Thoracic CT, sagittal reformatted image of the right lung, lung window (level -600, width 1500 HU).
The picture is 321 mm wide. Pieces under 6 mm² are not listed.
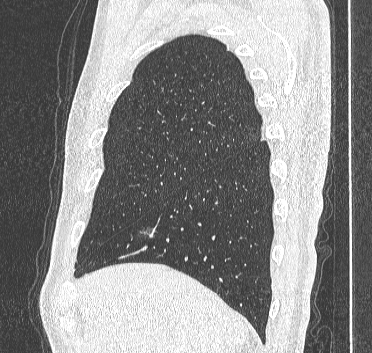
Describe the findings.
This plane shows a ground-glass nodule within the lower right lung, with aerated lung around it, about 17 x 13 mm. Concerning for primary lung cancer.